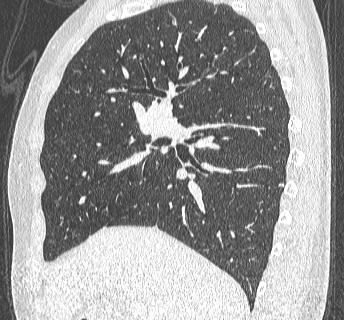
Chest CT, sagittal reconstruction through the right lung, lung window.
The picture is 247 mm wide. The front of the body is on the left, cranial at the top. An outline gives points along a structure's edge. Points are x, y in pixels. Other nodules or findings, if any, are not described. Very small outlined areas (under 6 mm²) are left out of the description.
FINDINGS: There is a nodule in the upper right lung, surrounded by aerated lung, measuring about 8 x 6 mm on this plane. This plane passes near the tumor's edge. Its edge follows (153, 31) (157, 32) (157, 37) (155, 41) (153, 41) (151, 37) (151, 32).